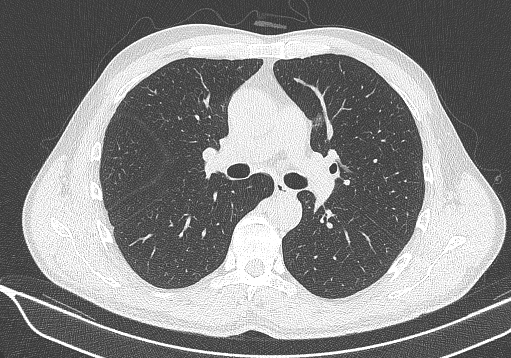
Chest CT, axial image, lung window.
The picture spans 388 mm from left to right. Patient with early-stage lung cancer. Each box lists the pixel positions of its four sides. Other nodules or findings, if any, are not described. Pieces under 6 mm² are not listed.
Findings: A nodule is seen in the mid left lung, anteriorly; it measures about 16 x 7 mm here. The tumor is larger on the slices below. Its bounding box is left=316, top=106, right=323, bottom=126.